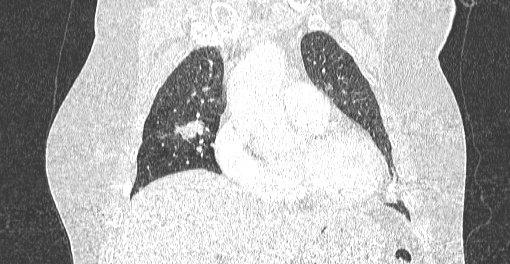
CT of the lungs, coronal reformatted image, lung window settings.
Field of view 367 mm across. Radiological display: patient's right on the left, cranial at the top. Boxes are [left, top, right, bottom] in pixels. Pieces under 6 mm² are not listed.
FINDINGS: There is a lesion in the mid right lung, surrounded by aerated lung, measuring about 24 x 18 mm on this plane. Position: [174, 117, 204, 141].
Summary: Concerning for primary lung cancer.